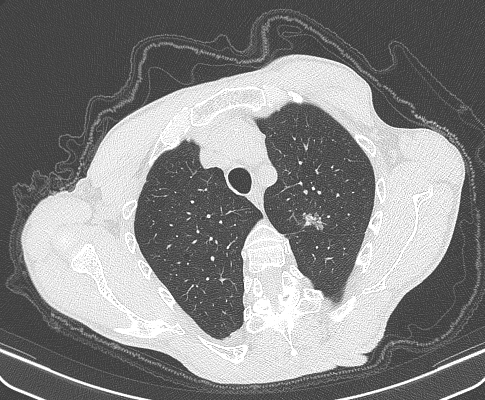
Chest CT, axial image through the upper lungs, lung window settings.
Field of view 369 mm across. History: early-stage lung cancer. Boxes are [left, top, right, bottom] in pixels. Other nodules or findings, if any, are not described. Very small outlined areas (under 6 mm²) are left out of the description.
Description: This slice shows a nodule within the upper left lung, with aerated lung around it, about 18 by 15 mm. Its bounding box is [304, 211, 324, 231].
IMPRESSION: In keeping with the known early-stage lung cancer.